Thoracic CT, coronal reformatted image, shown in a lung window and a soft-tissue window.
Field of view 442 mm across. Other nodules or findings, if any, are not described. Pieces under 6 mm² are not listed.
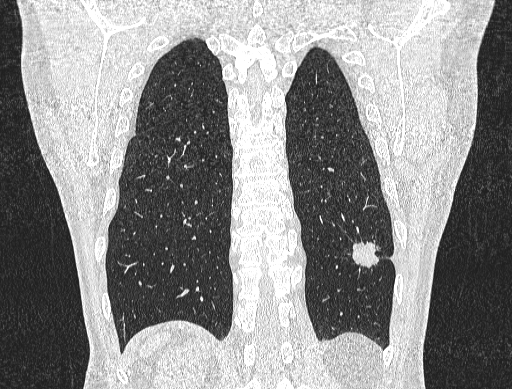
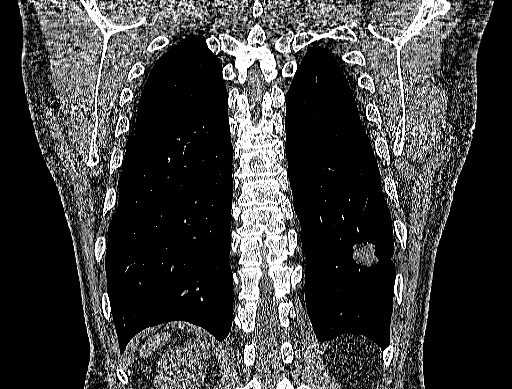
- Findings: Lesion within the lower left lung, with aerated lung around it, about 28 x 27 mm in this plane.
- Impression: Concerning for primary lung cancer.